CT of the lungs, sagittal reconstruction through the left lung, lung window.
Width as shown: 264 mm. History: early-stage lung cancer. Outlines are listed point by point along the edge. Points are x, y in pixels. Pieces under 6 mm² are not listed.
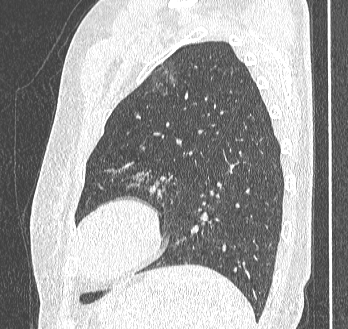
On this image: A nodule is seen within the upper left lung; it measures about 26 x 18 mm here. Outline: (165, 61) (169, 61) (174, 66) (173, 73) (175, 75) (175, 83) (173, 86) (169, 85) (167, 89) (152, 89) (151, 83) (154, 79) (154, 75) (156, 71) (159, 69) (159, 67).
Conclusion: This is the known early-stage lung cancer.